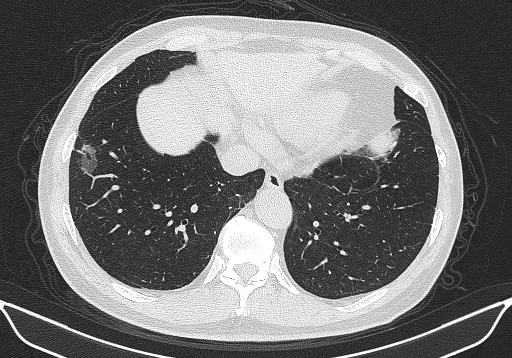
CT of the chest, transverse slice at the level of the lower lung zones, lung window.
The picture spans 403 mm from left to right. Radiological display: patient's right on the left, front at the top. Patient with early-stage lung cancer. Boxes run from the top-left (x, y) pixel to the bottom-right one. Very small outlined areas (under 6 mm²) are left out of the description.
Description: A nodule is seen within the lower right lung, with aerated lung around it; it measures about 23 x 17 mm here. Position: (77, 145) to (97, 173).
Impression: This is the known early-stage lung cancer.